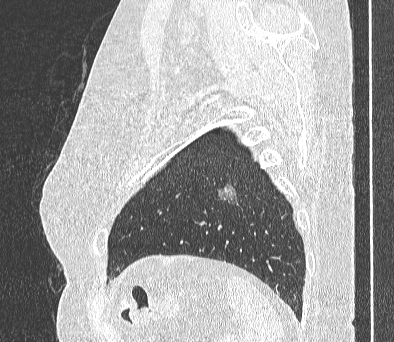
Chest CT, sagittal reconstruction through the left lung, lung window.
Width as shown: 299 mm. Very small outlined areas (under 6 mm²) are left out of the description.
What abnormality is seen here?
A nodule is seen within the left lung, with aerated lung around it; it measures about 21 x 15 mm here. Concerning for primary lung cancer.